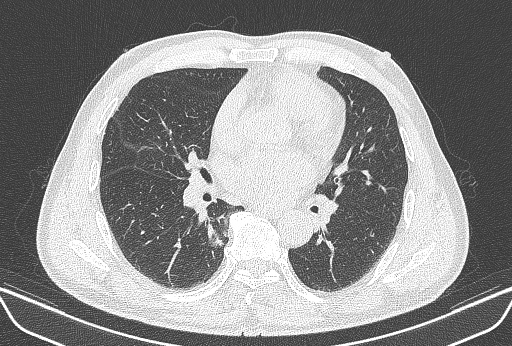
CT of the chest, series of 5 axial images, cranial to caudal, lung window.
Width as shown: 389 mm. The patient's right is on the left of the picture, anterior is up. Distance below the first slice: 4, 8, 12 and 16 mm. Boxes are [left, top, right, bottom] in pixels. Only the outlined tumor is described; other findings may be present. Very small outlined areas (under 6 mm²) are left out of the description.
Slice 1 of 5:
There is a nodule in the mid right lung, toward the back, measuring about 13 by 13 mm on this slice. Position: [210, 232, 224, 247].
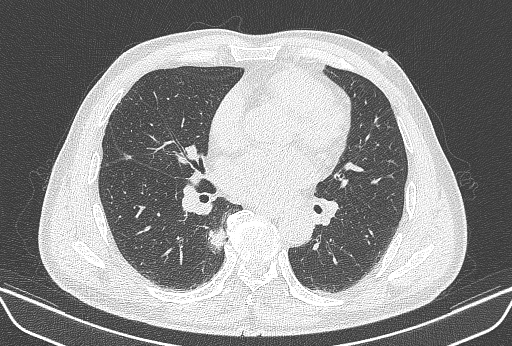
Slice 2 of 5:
It measures about 22 x 16 mm on this slice.
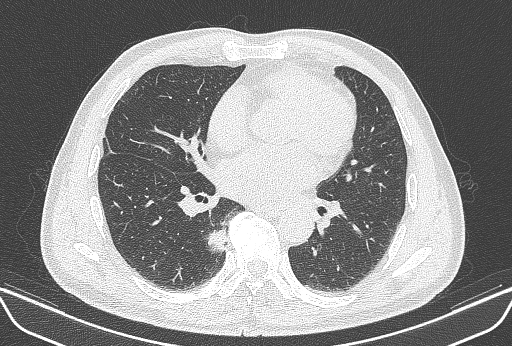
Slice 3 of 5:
The nodule measures about 22 by 19 mm here.
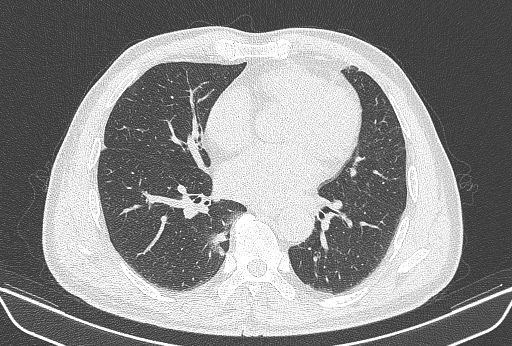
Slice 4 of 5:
There is a nodule within the right lung, toward the back, measuring about 21 x 19 mm on this slice.
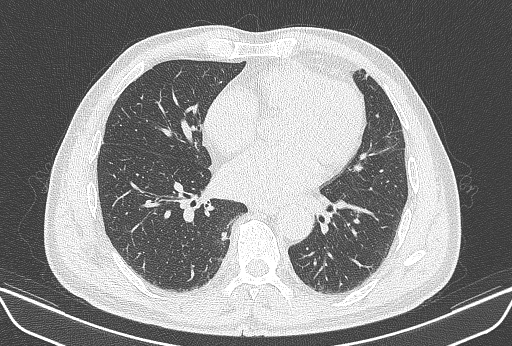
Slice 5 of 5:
At this level it is about 16 by 10 mm.
IMPRESSION: The nodule measures 2.2 x 1.9 cm at its widest and spans 21 mm craniocaudally. Primary lung cancer should be considered.